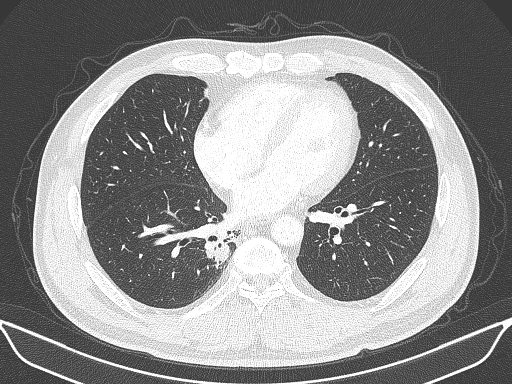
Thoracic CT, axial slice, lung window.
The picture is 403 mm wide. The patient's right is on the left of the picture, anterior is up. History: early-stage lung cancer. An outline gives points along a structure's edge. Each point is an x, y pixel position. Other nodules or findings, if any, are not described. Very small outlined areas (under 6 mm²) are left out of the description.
Findings: A lesion is seen within the right lung, posteriorly; it measures about 14 x 12 mm here. This slice lies near the lower end of the tumor. Its edge follows (223, 246) (227, 247) (229, 249) (230, 253) (228, 259) (224, 262) (221, 262) (217, 259) (215, 252) (218, 248).